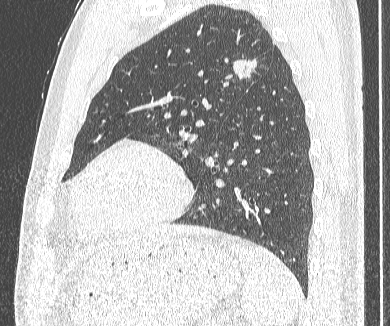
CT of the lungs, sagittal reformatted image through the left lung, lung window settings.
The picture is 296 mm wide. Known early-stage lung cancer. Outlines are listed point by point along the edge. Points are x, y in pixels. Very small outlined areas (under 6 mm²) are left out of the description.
Description: There is a solid lesion in the upper left lung, surrounded by aerated lung, toward the back, measuring about 22 by 20 mm on this plane. Its edge follows (242, 54) (243, 54) (243, 58) (244, 59) (247, 57) (249, 61) (251, 59) (258, 59) (258, 65) (250, 74) (248, 79) (244, 78) (240, 79) (233, 70) (234, 59) (237, 59) (239, 61).
Conclusion: In keeping with the known early-stage lung cancer.